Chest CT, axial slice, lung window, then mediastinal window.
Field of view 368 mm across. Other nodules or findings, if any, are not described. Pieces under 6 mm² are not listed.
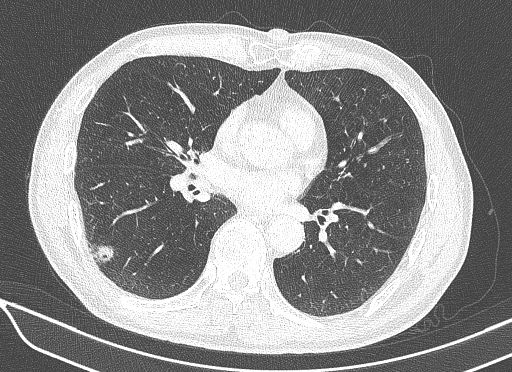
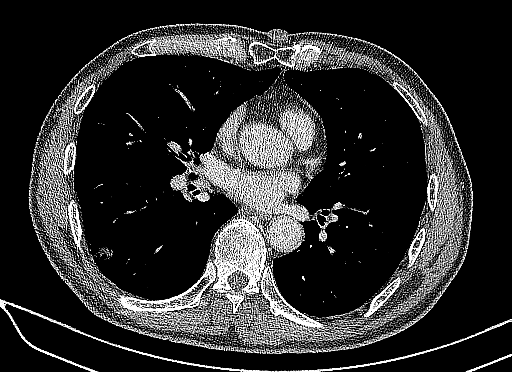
Findings: A nodule is seen within the lower right lung, with aerated lung around it, posteriorly; it measures about 15 x 14 mm here.
IMPRESSION: Primary lung cancer should be considered.